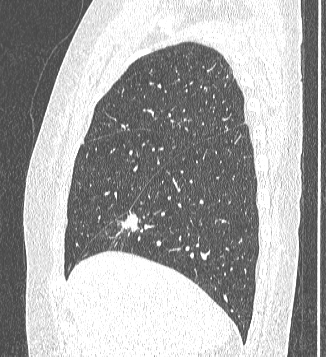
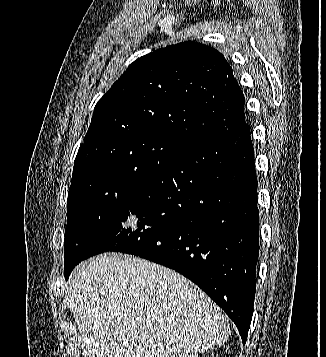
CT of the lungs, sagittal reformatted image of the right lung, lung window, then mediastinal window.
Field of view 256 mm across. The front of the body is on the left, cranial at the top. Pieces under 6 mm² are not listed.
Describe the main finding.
This plane shows a nodule within the lower right lung, with aerated lung around it, about 17 x 14 mm. Concerning for primary lung cancer.
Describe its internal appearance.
It has a median density of about 70 HU.